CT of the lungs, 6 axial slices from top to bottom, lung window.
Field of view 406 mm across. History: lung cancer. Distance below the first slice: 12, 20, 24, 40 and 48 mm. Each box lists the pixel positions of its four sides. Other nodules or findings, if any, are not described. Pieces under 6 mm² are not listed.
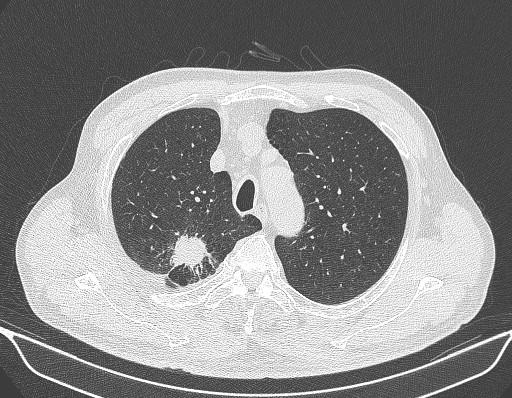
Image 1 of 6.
There is a mass within the upper right lung, with aerated lung around it, toward the back, measuring about 31 by 30 mm on this slice. This slice lies near the upper end of the tumor.
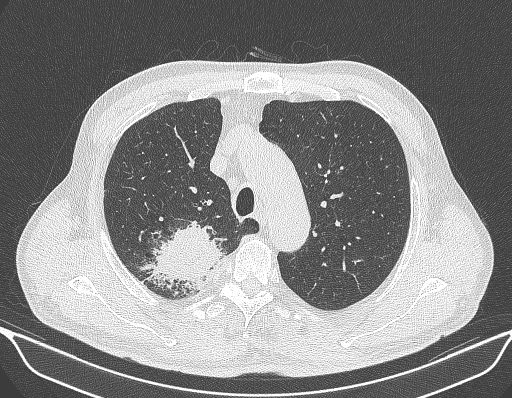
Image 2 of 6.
A solid mass is seen within the upper right lung, toward the back; it measures about 61 x 49 mm here.
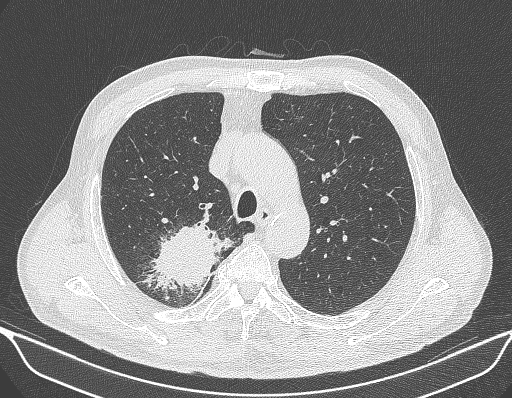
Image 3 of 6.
The solid mass measures about 66 by 47 mm here.
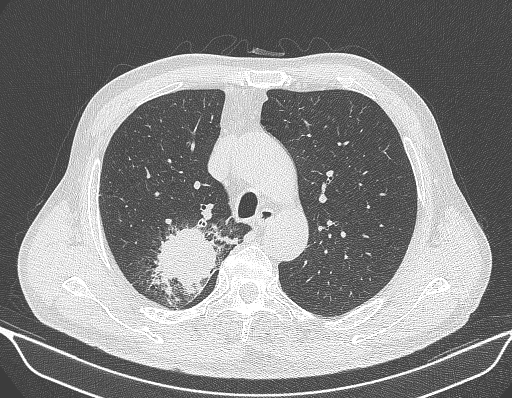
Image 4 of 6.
It measures about 64 x 49 mm on this slice.
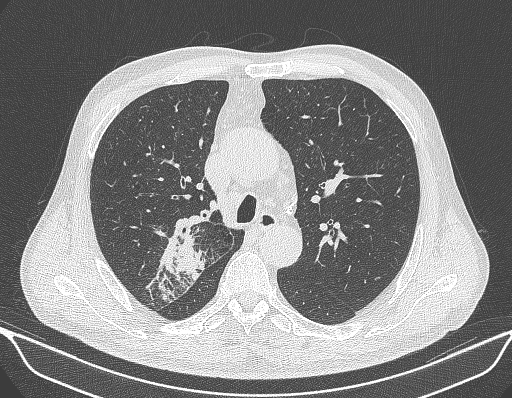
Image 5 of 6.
This slice shows a mass in the right lung, toward the back, about 38 x 36 mm.
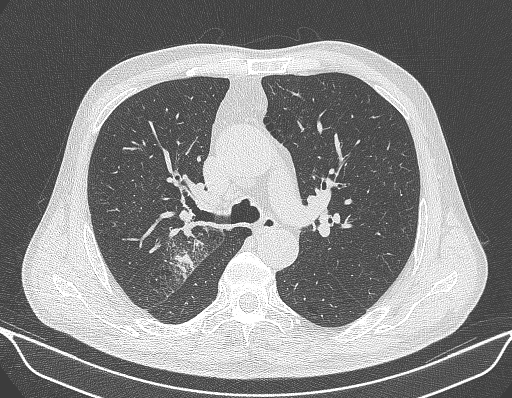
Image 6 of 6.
Four separate areas of tumor are outlined on this slice. The tumor lies in the right lung, surrounded by aerated lung, posteriorly. Part 1 measures about 1.7 x 1.2 cm. Part 2 measures about 6 x 6 mm. Part 3 measures about 3 x 3 mm. Part 4 measures about 3 x 3 mm. The tumor is larger on the slices above. Part 1. Its bounding box is left=170, top=255, right=190, bottom=267. Part 2. Location on the image: left=191, top=266, right=197, bottom=271. Part 3. Position: left=177, top=265, right=180, bottom=268. Part 4. Location on the image: left=194, top=257, right=197, bottom=260.
IMPRESSION: The solid mass measures 6.6 x 4.7 cm at its widest and spans 65 mm craniocaudally. This is the known lung cancer.